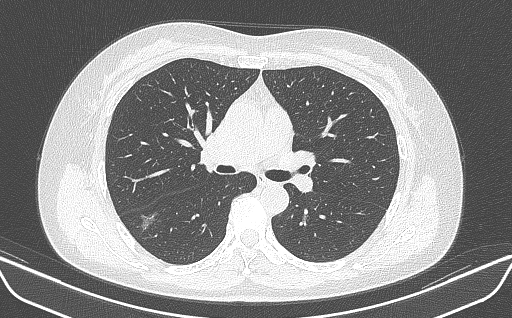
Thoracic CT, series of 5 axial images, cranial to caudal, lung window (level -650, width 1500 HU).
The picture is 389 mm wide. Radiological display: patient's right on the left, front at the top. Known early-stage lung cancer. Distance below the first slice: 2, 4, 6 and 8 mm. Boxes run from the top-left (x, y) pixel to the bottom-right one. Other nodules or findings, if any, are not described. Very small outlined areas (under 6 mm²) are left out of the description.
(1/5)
This slice shows a nodule in the mid right lung, surrounded by aerated lung, posteriorly, about 1.3 x 1.0 cm. Location on the image: (142, 215) to (155, 230).
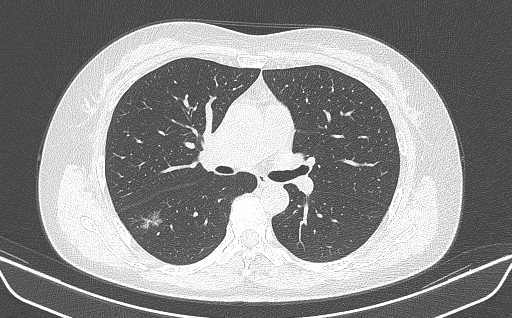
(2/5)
It measures about 1.6 x 1.2 cm on this slice.
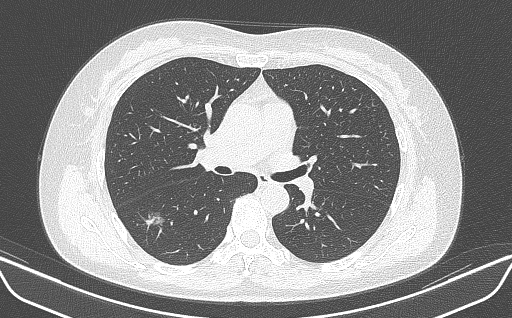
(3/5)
It measures about 16 by 12 mm on this slice.
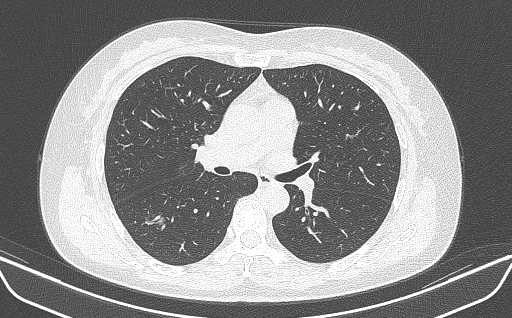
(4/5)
It measures about 18 by 12 mm on this slice.
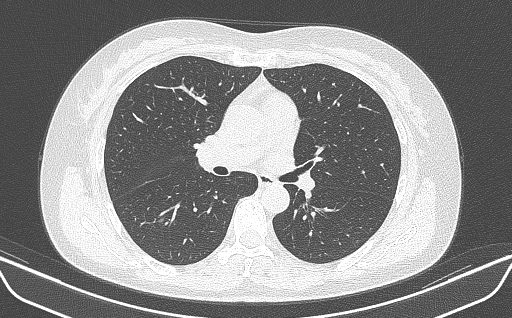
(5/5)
The nodule measures about 19 by 9 mm here.
Impression: The nodule measures 16 x 12 mm at its widest and spans 13 mm craniocaudally. This is the known early-stage lung cancer.